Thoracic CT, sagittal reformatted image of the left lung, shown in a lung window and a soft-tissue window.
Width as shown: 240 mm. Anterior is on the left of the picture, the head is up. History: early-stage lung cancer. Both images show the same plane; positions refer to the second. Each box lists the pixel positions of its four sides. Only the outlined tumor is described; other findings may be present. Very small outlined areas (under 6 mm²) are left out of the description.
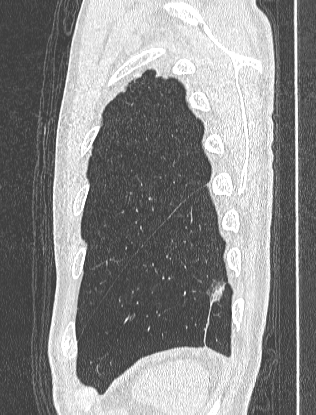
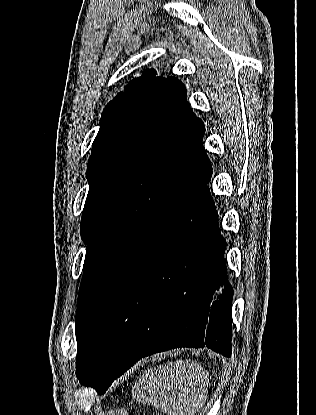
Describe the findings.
There is a nodule in the lower left lung, surrounded by aerated lung, toward the back, measuring about 16 x 10 mm on this plane. In keeping with the known early-stage lung cancer.
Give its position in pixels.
Position: left=210, top=283, right=224, bottom=300.